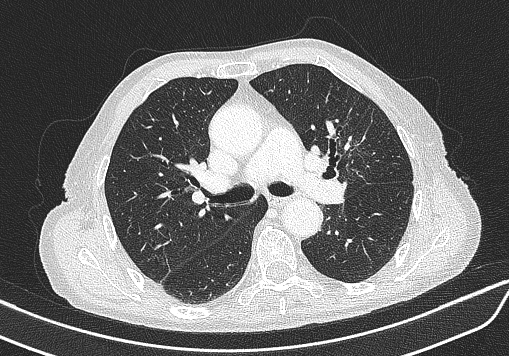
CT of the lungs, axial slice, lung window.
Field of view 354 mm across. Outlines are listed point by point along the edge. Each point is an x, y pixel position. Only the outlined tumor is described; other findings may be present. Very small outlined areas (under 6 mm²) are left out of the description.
Description: There is a lesion within the mid left lung, with aerated lung around it, measuring about 7 by 6 mm on this slice. This slice lies near the lower end of the tumor. Its edge follows 345,143 349,143 351,145 351,148 349,150 345,150 343,148 343,145.